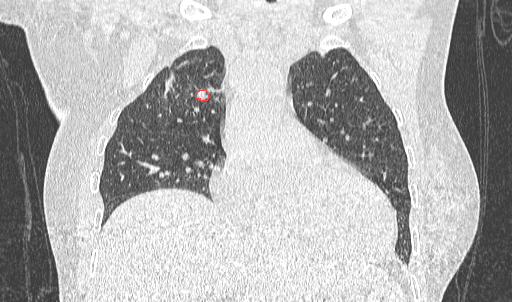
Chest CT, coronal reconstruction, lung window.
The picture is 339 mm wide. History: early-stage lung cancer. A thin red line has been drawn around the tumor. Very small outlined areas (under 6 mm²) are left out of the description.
Description: Lesion in the right lung, surrounded by aerated lung, about 8 x 7 mm in this plane. This plane passes near the tumor's edge.